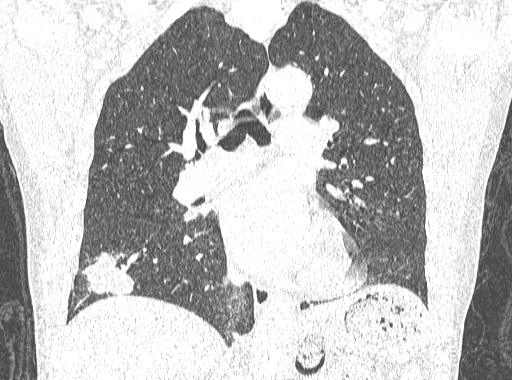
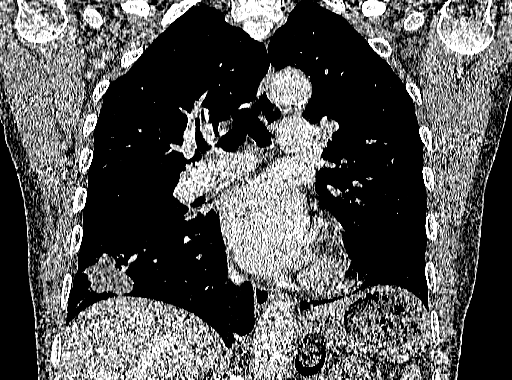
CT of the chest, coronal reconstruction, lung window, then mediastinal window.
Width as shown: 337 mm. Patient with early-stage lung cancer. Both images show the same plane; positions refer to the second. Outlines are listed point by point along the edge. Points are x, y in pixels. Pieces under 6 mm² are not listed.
- Findings: There is a solid mass within the lower right lung, measuring about 3.5 x 2.7 cm on this plane.
- Appearance: It has a median density of about 25 HU.
- Position: Its edge follows 95,258 116,258 116,263 120,264 123,267 124,272 131,273 134,277 134,283 131,286 131,291 125,295 98,295 96,292 93,292 91,289 89,289 88,284 83,276 83,272 90,263 94,262.
- Impression: This is the known early-stage lung cancer.